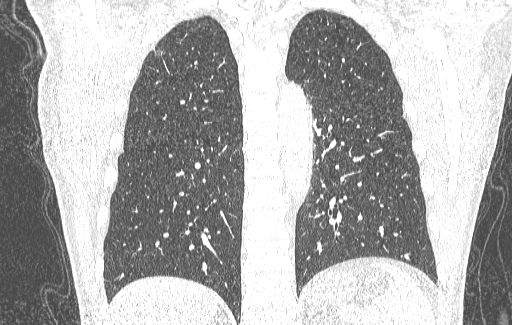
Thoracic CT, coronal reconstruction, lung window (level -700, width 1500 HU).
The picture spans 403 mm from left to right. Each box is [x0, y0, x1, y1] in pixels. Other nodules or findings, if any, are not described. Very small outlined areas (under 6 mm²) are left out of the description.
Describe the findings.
This plane shows a nodule within the upper right lung, with aerated lung around it, about 11 by 8 mm. Concerning for primary lung cancer.
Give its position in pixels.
Location on the image: [155, 50, 167, 57].